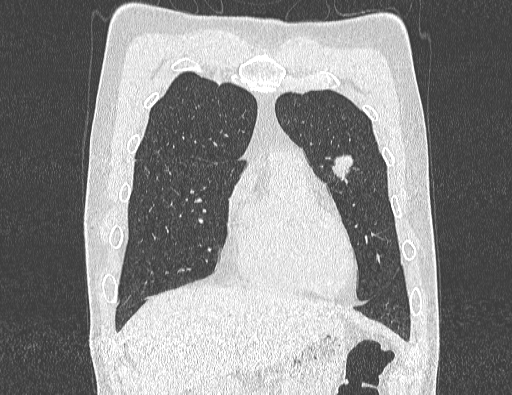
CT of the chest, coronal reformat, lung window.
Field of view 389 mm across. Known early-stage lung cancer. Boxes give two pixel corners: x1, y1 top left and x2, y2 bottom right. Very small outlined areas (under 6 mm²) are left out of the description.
Solid nodule in the mid left lung, surrounded by aerated lung, about 24 x 18 mm in this plane. Location on the image: x1=332 y1=154 x2=353 y2=178. In keeping with the known early-stage lung cancer.